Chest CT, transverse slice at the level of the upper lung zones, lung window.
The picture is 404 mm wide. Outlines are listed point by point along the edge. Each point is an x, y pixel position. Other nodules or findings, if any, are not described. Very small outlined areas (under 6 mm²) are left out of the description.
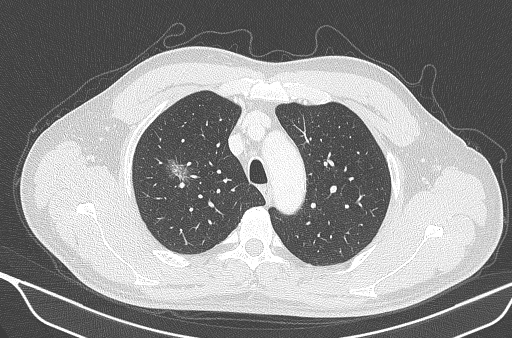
Nodule within the upper right lung, with aerated lung around it, about 26 by 19 mm in this plane. Outline: (172, 159) (175, 159) (181, 163) (185, 163) (190, 169) (188, 172) (185, 172) (188, 177) (184, 187) (180, 185) (181, 179) (176, 177) (172, 178) (166, 174) (165, 169) (168, 165) (167, 161). Concerning for primary lung cancer.